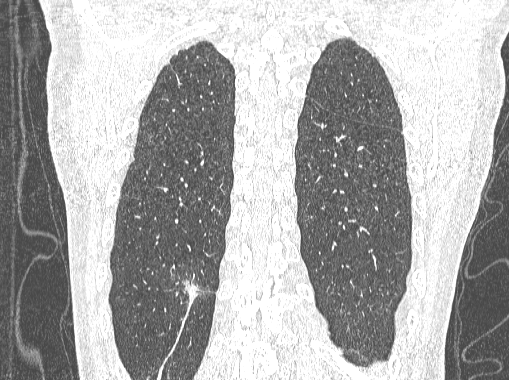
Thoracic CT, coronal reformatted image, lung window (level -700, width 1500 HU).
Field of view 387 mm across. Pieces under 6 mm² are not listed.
On this image: Nodule in the lower right lung, surrounded by aerated lung, about 17 by 13 mm in this plane.
Summary: Concerning for primary lung cancer.